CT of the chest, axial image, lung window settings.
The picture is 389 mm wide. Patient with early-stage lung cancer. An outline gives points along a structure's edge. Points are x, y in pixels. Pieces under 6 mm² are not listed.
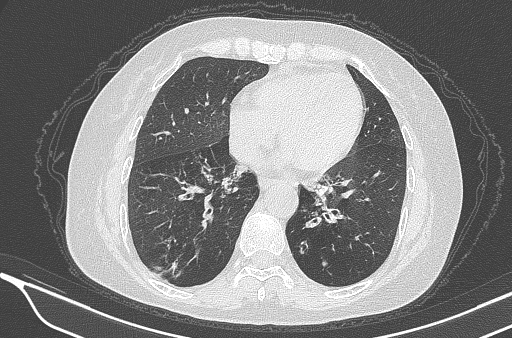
{"findings": "There is a nodule in the lower right lung, surrounded by aerated lung, toward the back, measuring about 10 by 6 mm on this slice. The tumor is larger on the slices above.", "position": "Its edge follows (172, 261) (176, 262) (176, 269) (173, 272) (170, 272) (169, 268) (171, 266)."}